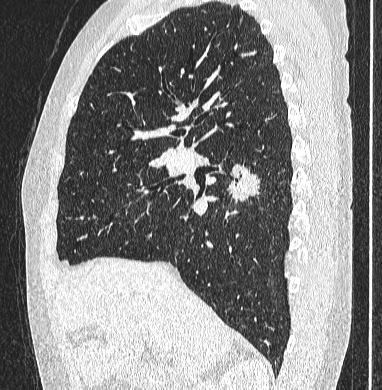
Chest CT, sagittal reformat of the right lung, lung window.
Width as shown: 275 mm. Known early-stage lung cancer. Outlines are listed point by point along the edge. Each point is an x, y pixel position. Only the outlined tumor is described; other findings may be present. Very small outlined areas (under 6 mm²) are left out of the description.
Findings: This plane shows a solid nodule within the mid right lung, with aerated lung around it, toward the back, about 3.0 x 2.6 cm. Outline: (238, 163) (247, 163) (249, 169) (254, 174) (258, 175) (259, 194) (256, 199) (247, 198) (243, 199) (242, 201) (236, 201) (234, 198) (231, 197) (230, 192) (227, 188) (227, 184) (231, 180) (231, 167) (236, 166).
IMPRESSION: This is the known early-stage lung cancer.